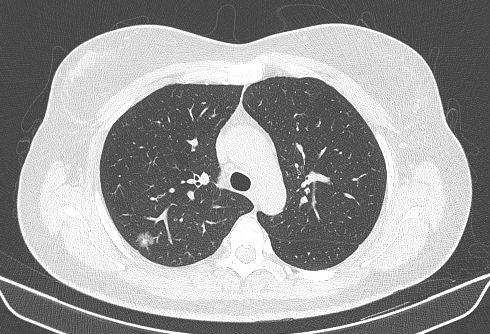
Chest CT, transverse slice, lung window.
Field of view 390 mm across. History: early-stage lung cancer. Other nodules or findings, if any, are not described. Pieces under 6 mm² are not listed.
On this image: This slice shows a nodule within the right lung, with aerated lung around it, toward the back, about 15 x 14 mm.
IMPRESSION: In keeping with the known early-stage lung cancer.